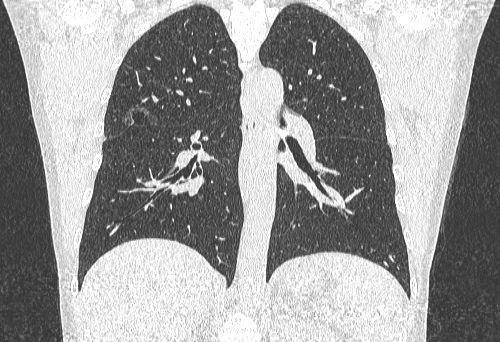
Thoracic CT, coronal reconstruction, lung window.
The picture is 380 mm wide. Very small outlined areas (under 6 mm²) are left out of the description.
- Findings: Nodule in the mid right lung, surrounded by aerated lung, about 27 by 16 mm in this plane.
- Impression: Concerning for primary lung cancer.